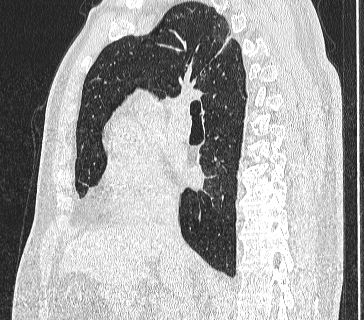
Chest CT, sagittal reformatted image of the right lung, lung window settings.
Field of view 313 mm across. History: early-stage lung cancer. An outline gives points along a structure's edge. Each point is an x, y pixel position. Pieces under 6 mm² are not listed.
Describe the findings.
Two separate areas of tumor are outlined on this plane. The tumor lies within the upper right lung, toward the back. Part 1 measures about 29 by 15 mm. Part 2 measures about 8 x 6 mm. In keeping with the known early-stage lung cancer.
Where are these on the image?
Part 1. Its edge follows 225,24 229,24 229,29 231,30 231,35 235,37 235,40 232,42 230,48 227,49 223,54 219,55 218,54 219,49 217,48 217,45 220,43 219,37 221,30 223,30 223,32 225,34 226,33. Part 2. Outline: 215,22 219,22 221,27 218,28 215,26.